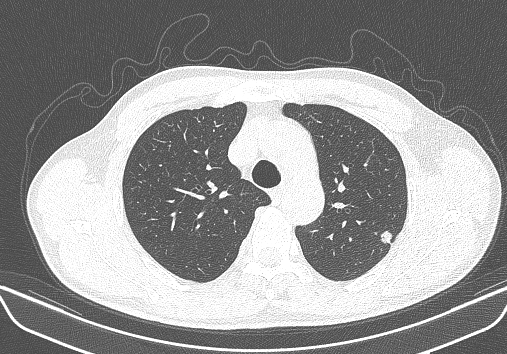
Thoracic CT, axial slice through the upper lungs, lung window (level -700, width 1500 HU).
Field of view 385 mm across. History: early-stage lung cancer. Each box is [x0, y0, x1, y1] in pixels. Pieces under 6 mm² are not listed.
There is a solid nodule in the upper left lung, toward the back, measuring about 11 by 10 mm on this slice. Position: [380, 231, 392, 244]. In keeping with the known early-stage lung cancer.